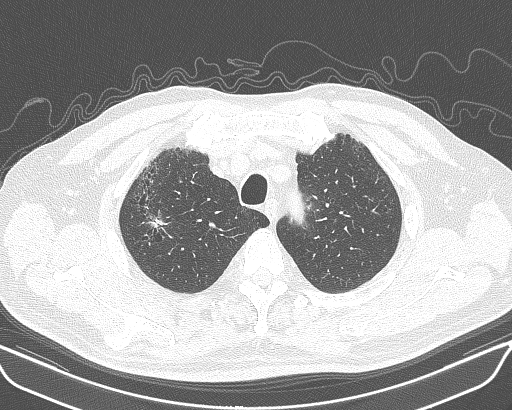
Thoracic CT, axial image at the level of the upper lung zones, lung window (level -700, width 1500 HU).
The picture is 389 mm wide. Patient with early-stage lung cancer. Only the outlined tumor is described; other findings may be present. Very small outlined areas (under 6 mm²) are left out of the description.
On this image: This slice shows a nodule within the upper right lung, with aerated lung around it, about 1.7 x 1.5 cm.
Summary: In keeping with the known early-stage lung cancer.